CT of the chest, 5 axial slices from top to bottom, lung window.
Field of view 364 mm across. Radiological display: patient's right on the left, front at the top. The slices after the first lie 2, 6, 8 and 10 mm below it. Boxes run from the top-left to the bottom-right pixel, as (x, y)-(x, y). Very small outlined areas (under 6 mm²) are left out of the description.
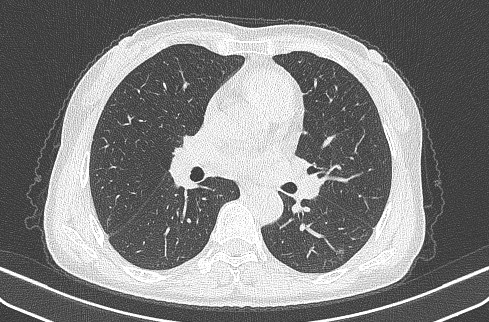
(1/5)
A nodule is seen within the mid left lung, with aerated lung around it, posteriorly; it measures about 10 by 7 mm here. Position: (336, 248)-(344, 261).
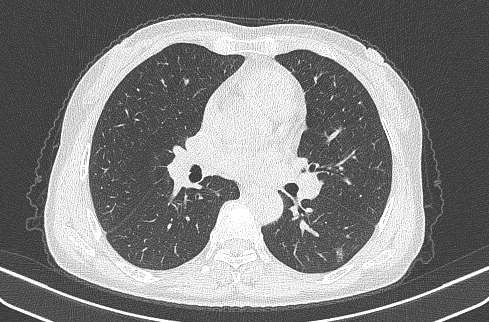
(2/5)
The nodule measures about 11 by 8 mm here. It lies within (335, 248)-(344, 262).
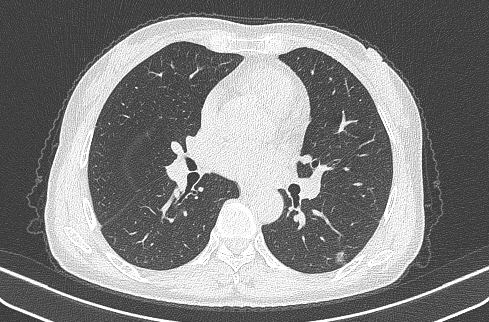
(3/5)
It measures about 12 x 10 mm on this slice. It lies within (331, 250)-(345, 263).
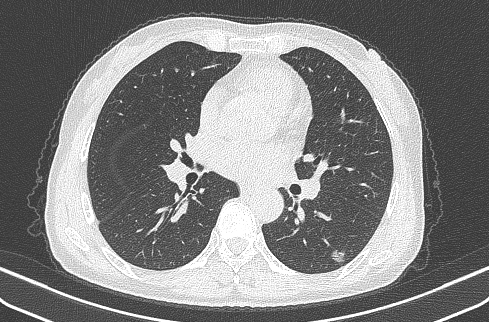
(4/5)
At this level it is about 1.3 x 1.0 cm. Position: (331, 250)-(346, 262).
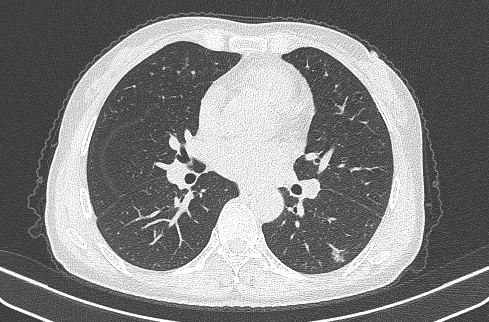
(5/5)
It measures about 13 x 11 mm on this slice. Position: (331, 248)-(345, 263).
IMPRESSION: Nodule measuring 13 by 11 mm on its widest slice and 15 mm from top to bottom, volume about 0.98 mL. Suspicious for primary lung cancer.